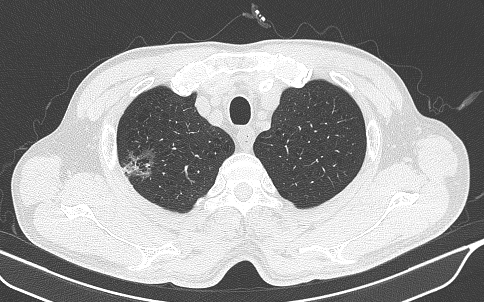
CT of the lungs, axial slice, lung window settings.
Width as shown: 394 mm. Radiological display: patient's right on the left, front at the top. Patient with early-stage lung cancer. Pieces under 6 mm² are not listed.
This slice shows a lesion within the upper right lung, with aerated lung around it, about 28 x 25 mm. In keeping with the known early-stage lung cancer.